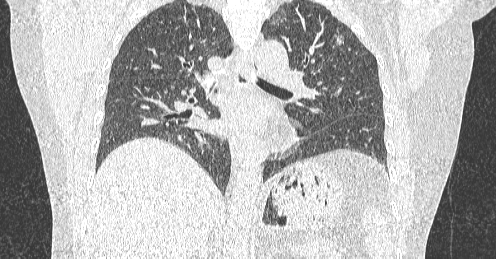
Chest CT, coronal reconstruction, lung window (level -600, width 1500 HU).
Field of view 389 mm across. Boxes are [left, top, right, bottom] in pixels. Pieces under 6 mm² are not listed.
Description: This plane shows a nodule within the upper left lung, with aerated lung around it, about 13 x 8 mm. This plane passes near the tumor's edge. It lies within [332, 33, 342, 47].